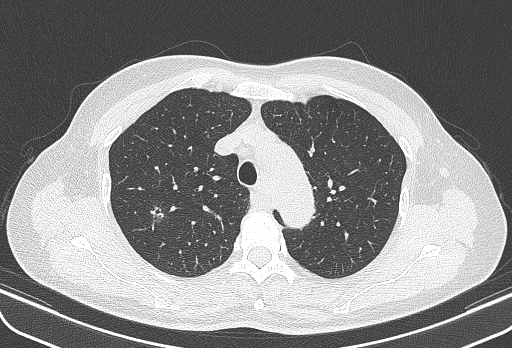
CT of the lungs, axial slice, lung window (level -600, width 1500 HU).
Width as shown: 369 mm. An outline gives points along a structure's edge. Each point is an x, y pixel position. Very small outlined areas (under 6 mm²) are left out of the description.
A nodule is seen in the upper right lung, surrounded by aerated lung; it measures about 1.4 x 1.1 cm here. Outline: 156,206 160,208 160,211 164,215 162,222 159,222 158,219 157,221 152,221 151,217 152,213 150,212 150,209 153,209. Primary lung cancer should be considered.